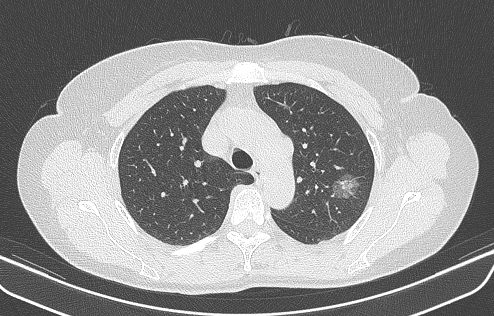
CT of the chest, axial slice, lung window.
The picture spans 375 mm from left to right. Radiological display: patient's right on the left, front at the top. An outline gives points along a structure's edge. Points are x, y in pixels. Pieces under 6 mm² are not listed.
FINDINGS: This slice shows a nodule in the upper left lung, surrounded by aerated lung, about 21 by 19 mm. Its edge follows (341, 174) (351, 175) (357, 182) (357, 190) (355, 194) (347, 197) (342, 197) (340, 199) (335, 195) (332, 186).
IMPRESSION: Suspicious for primary lung cancer.